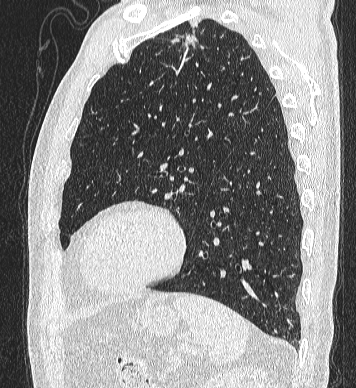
Chest CT, sagittal reconstruction through the left lung, lung window.
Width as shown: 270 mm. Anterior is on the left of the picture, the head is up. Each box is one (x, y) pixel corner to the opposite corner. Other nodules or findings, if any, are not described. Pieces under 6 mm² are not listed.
- Findings: The outlined tumor is cut in two separate parts on this plane. The tumor lies within the upper left lung. Part 1 measures about 19 by 11 mm. Part 2 measures about 6 by 5 mm.
- Position: Part 1. Its bounding box is (182, 24) to (195, 48). Part 2. Its bounding box is (174, 39) to (179, 45).
- Impression: Suspicious for primary lung cancer.